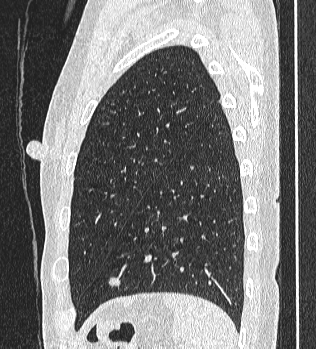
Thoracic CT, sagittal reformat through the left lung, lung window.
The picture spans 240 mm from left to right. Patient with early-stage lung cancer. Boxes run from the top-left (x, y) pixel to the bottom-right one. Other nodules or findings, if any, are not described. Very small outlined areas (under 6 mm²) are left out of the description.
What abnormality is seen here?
Solid nodule within the lower left lung, with aerated lung around it, about 1.3 x 1.1 cm in this plane. This is the known early-stage lung cancer.
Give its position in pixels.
Position: (110, 275) to (120, 289).